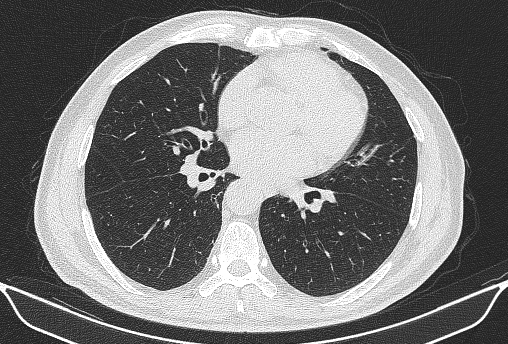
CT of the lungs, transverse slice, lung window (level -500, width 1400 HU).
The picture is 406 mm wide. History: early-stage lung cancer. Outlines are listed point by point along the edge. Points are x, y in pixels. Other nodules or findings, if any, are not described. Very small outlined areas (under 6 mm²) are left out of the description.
On this image: Nodule within the left lung, with aerated lung around it, about 8 x 6 mm in this plane. The tumor is larger on the slices above. Its edge follows 390,156 390,158 392,160 394,160 392,160 391,164 390,163 389,165 388,162 387,165 386,162.